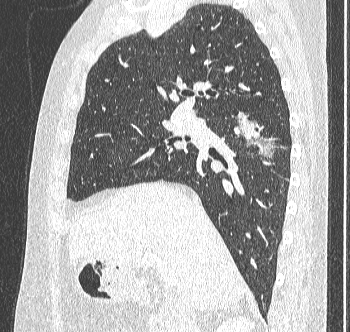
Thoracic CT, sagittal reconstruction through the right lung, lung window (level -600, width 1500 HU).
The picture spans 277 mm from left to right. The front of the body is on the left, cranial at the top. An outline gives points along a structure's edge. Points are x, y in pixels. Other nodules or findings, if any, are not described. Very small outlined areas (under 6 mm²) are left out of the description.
Description: There is a solid mass within the mid right lung, posteriorly, measuring about 4.5 x 2.1 cm on this plane. Outline: 241,111 248,111 248,118 259,125 258,129 261,136 272,140 274,153 270,157 265,158 255,146 250,151 246,144 246,139 240,134 233,132 233,126 235,128 238,125 235,114 240,114.
Conclusion: Concerning for primary lung cancer.